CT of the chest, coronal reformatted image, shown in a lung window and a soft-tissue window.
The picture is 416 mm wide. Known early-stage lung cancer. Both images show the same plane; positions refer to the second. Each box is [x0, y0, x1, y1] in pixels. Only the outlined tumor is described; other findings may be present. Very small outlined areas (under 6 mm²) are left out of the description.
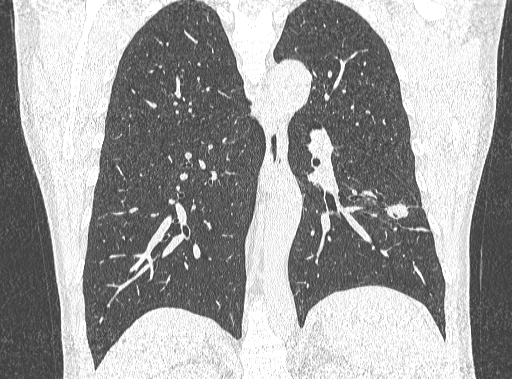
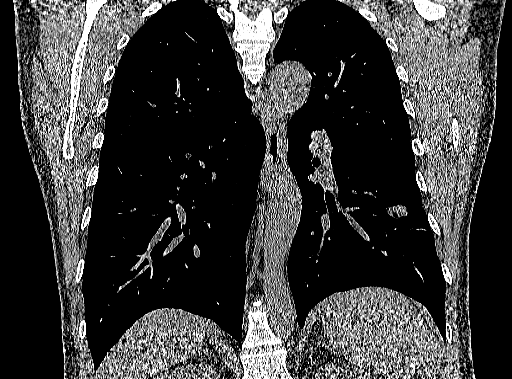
- Findings: Solid nodule within the left lung, with aerated lung around it, about 20 by 18 mm in this plane.
- Position: Its bounding box is [385, 199, 408, 219].
- Impression: In keeping with the known early-stage lung cancer.